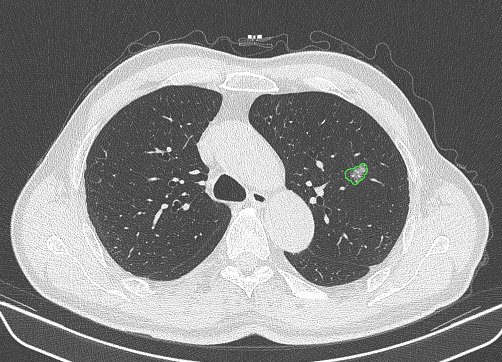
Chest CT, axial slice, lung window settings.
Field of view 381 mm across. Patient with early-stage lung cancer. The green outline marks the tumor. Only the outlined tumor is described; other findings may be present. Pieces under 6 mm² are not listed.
There is a nodule within the upper left lung, with aerated lung around it, measuring about 1.7 x 1.2 cm on this slice. This is the known early-stage lung cancer.